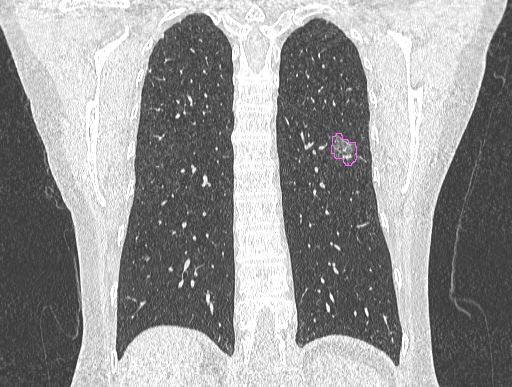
Chest CT, coronal reformatted image, lung window (level -600, width 1600 HU).
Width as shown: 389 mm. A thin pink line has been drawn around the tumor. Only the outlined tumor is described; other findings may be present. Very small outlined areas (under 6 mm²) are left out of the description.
{"findings": "Nodule within the mid left lung, with aerated lung around it, about 26 x 19 mm in this plane.", "impression": "Suspicious for primary lung cancer."}